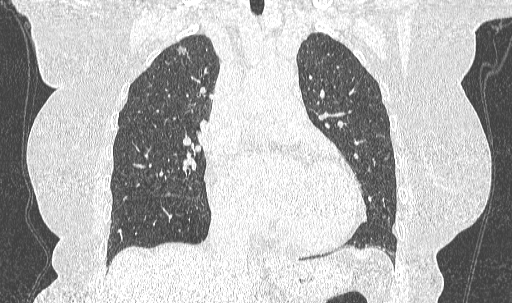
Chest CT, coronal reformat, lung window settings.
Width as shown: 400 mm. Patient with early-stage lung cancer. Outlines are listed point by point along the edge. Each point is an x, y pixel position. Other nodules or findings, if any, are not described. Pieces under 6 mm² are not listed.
There is a nodule in the upper right lung, surrounded by aerated lung, measuring about 1.1 x 1.1 cm on this plane. Its outline runs through 184,42 187,45 188,50 187,55 179,54 179,52 176,50 177,47 182,45. This is the known early-stage lung cancer.